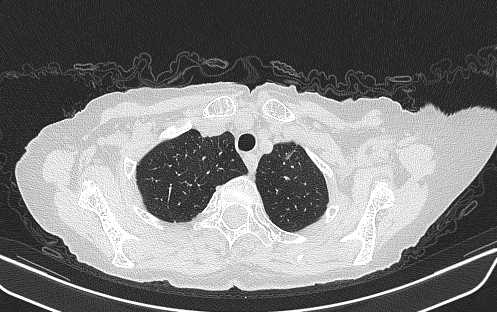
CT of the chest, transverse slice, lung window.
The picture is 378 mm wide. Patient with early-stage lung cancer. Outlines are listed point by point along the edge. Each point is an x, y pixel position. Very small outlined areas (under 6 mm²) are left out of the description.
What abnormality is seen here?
There is a nodule within the upper left lung, with aerated lung around it, measuring about 9 x 6 mm on this slice. This slice lies near the lower end of the tumor.
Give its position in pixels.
Its edge follows (293, 150) (293, 153) (290, 156) (290, 160) (286, 159) (285, 156).